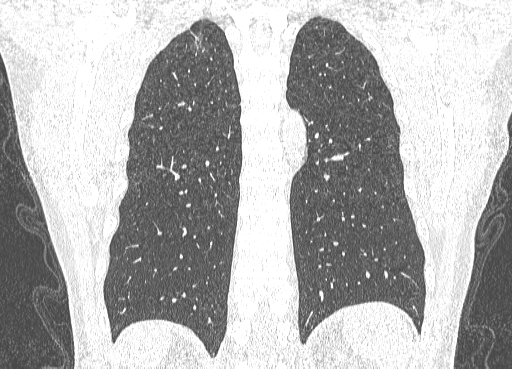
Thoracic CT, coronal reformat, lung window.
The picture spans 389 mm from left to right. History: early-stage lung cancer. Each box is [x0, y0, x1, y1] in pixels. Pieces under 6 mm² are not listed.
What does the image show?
A nodule is seen within the upper right lung, with aerated lung around it; it measures about 1.9 x 1.8 cm here. This is the known early-stage lung cancer.
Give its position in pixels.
Its bounding box is [189, 30, 209, 53].